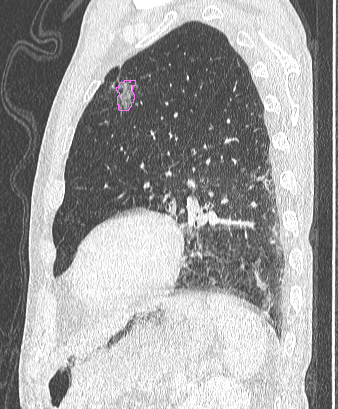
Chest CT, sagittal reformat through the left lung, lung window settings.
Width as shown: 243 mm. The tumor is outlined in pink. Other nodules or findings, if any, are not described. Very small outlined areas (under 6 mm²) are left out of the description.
FINDINGS: A nodule is seen in the left lung, surrounded by aerated lung, toward the front; it measures about 23 x 14 mm here.
Summary: Suspicious for primary lung cancer.